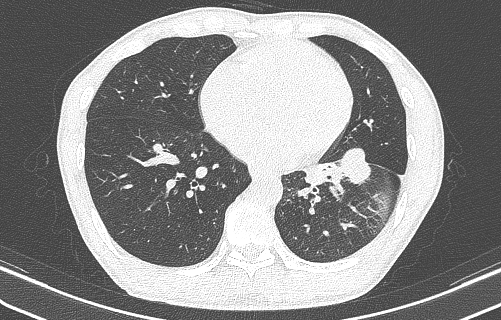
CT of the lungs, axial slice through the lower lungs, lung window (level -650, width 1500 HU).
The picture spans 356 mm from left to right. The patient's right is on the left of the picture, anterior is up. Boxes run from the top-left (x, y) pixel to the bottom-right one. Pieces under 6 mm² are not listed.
There is a solid lesion within the lower left lung, with aerated lung around it, measuring about 28 by 24 mm on this slice. It lies within (339, 145) to (370, 183). Primary lung cancer should be considered.